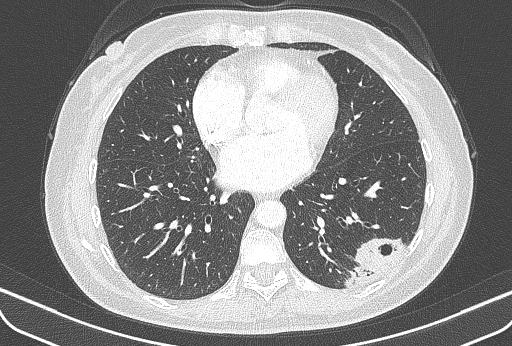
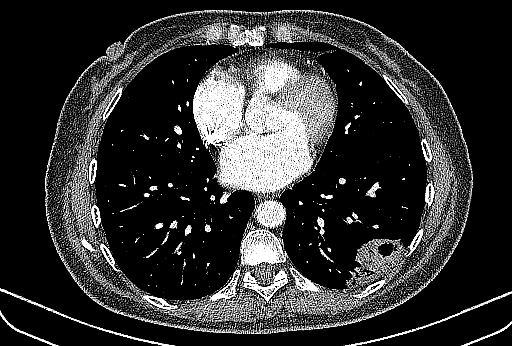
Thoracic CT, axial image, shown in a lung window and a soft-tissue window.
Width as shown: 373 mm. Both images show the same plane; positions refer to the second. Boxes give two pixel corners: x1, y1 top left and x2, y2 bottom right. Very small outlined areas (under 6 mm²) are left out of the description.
Description: This slice shows a mass in the lower left lung, toward the back, about 58 x 34 mm. Location on the image: x1=346 y1=235 x2=409 y2=290.
Conclusion: Concerning for primary lung cancer.